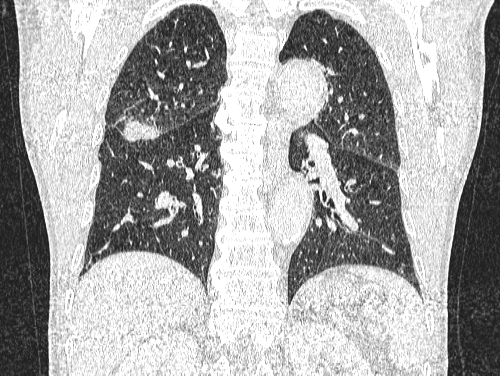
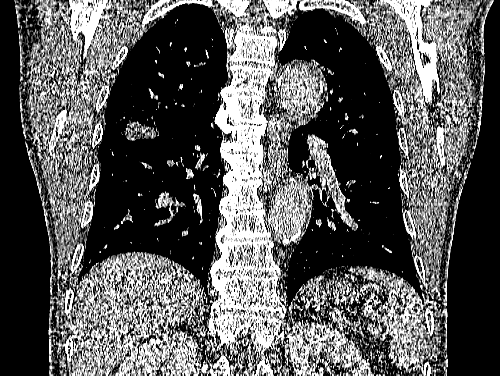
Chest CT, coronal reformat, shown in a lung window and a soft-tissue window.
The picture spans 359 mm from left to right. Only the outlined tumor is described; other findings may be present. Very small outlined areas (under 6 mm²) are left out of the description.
A lesion is seen within the mid right lung, with aerated lung around it; it measures about 28 x 20 mm here. This plane passes near the tumor's edge.